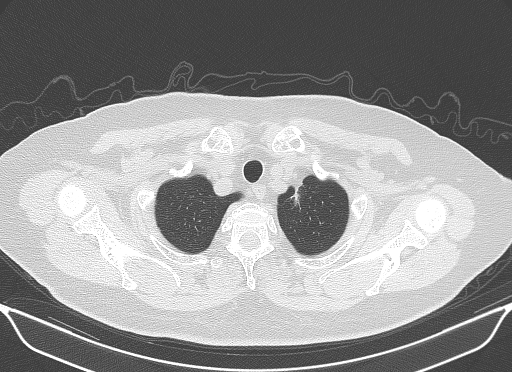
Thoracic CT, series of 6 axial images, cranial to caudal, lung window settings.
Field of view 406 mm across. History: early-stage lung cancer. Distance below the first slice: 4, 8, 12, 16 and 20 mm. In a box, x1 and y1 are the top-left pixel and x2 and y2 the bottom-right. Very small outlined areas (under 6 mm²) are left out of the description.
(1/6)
Lesion in the upper left lung, surrounded by aerated lung, about 13 x 12 mm in this plane. The tumor is larger on the slices below. Position: x1=291 y1=192 x2=304 y2=206.
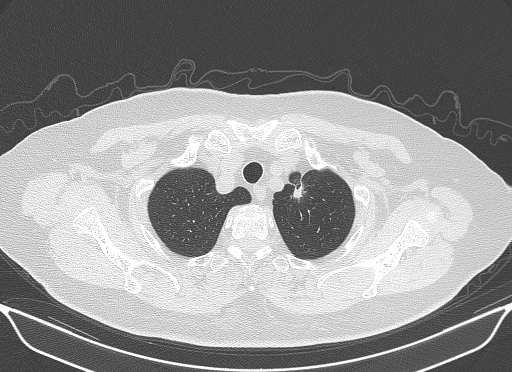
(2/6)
At this level it is about 24 by 18 mm.
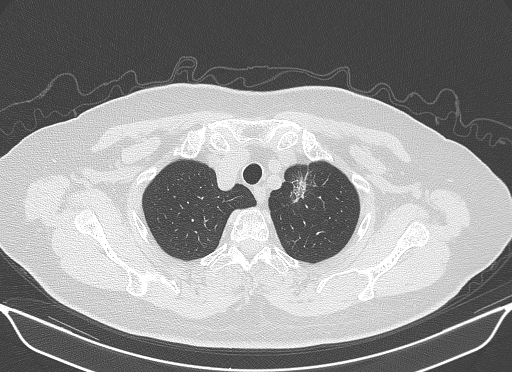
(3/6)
It measures about 3.0 x 2.1 cm on this slice.
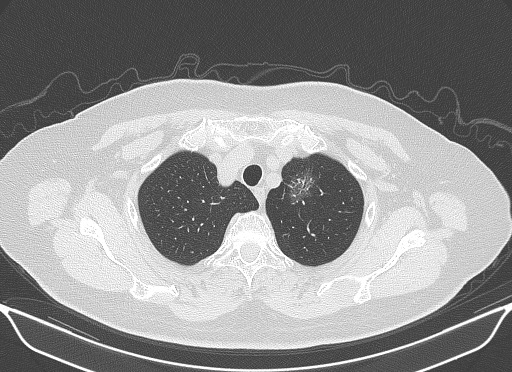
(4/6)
At this level it is about 30 by 21 mm.
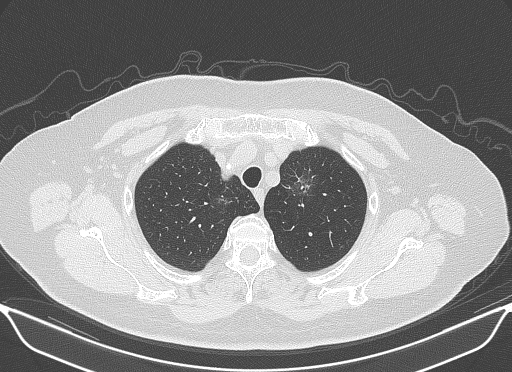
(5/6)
The lesion measures about 24 by 21 mm here.
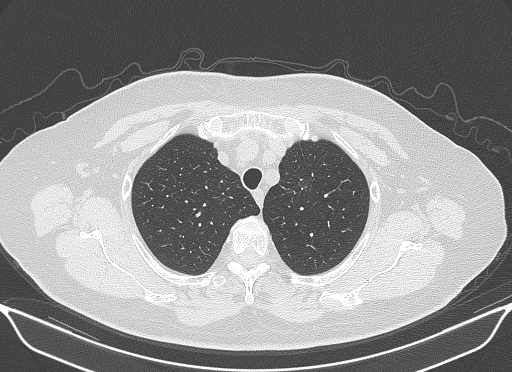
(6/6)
Two separate areas of tumor are outlined on this slice. The tumor lies in the upper left lung, surrounded by aerated lung. Part 1 measures about 17 x 8 mm. Part 2 measures about 4 by 3 mm. This slice lies near the lower end of the tumor. Part 1. Position: x1=294 y1=182 x2=314 y2=190. Part 2. Its bounding box is x1=308 y1=194 x2=311 y2=196.
IMPRESSION: The mass measures 30 by 21 mm at its widest and spans 26 mm craniocaudally. This is the known early-stage lung cancer.